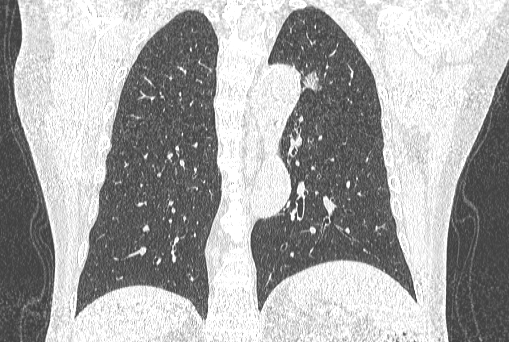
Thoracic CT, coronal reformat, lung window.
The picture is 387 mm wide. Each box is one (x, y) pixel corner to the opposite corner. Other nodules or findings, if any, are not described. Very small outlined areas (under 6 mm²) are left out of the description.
{"findings": "There is a nodule in the upper left lung, surrounded by aerated lung, measuring about 1.9 x 1.6 cm on this plane.", "position": "It lies within (303, 70) to (321, 91).", "impression": "Concerning for primary lung cancer."}